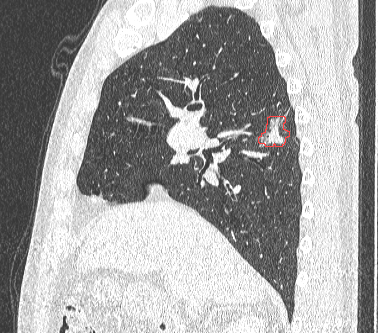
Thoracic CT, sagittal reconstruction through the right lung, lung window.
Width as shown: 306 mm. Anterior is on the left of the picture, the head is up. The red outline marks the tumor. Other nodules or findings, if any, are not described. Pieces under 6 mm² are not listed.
A lesion is seen in the mid right lung, surrounded by aerated lung, toward the back; it measures about 28 x 24 mm here. Concerning for primary lung cancer.